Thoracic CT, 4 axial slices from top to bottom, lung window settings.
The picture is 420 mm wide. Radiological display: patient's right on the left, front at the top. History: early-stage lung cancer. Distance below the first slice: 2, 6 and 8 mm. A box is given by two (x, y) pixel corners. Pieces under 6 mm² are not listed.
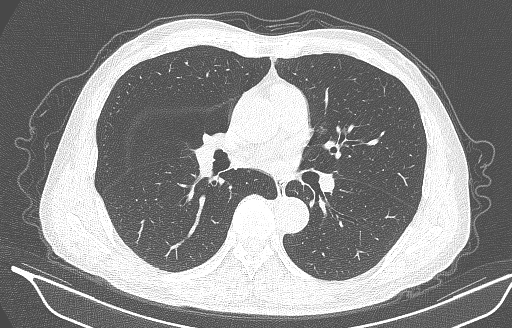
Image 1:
A nodule is seen in the mid left lung, surrounded by aerated lung; it measures about 14 x 10 mm here. Its bounding box is (318, 120)-(329, 135).
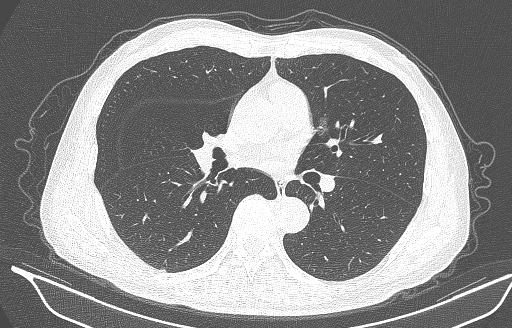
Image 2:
The nodule measures about 16 x 10 mm here.
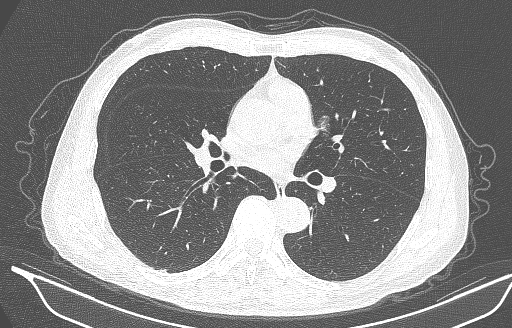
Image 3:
It measures about 17 x 13 mm on this slice.
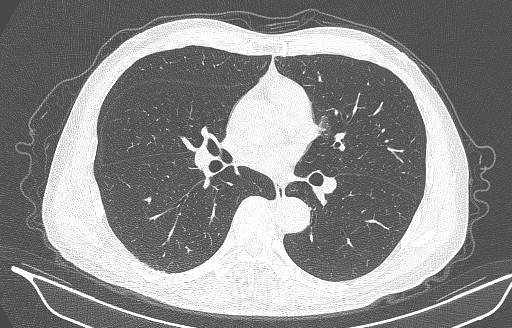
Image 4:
Nodule in the mid left lung, about 19 by 11 mm in this plane.
Summary: The nodule measures 1.9 x 1.1 cm at its widest and spans 15 mm craniocaudally. In keeping with the known early-stage lung cancer.